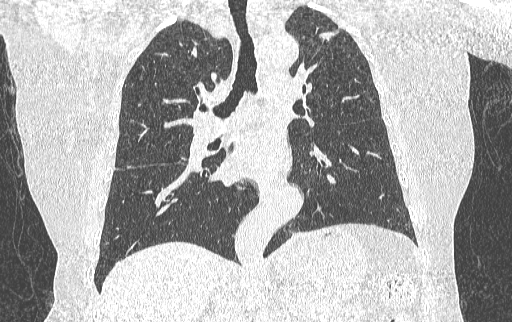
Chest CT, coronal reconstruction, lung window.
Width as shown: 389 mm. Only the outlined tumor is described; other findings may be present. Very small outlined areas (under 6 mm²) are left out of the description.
On this image: Lesion within the upper left lung, with aerated lung around it, about 1.9 x 1.3 cm in this plane. This plane passes near the tumor's edge.